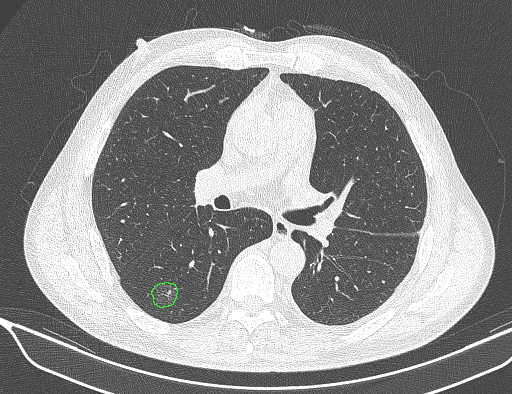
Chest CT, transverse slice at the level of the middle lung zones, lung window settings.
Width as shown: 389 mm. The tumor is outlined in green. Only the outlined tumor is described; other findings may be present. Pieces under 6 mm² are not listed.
FINDINGS: A ground-glass nodule is seen within the mid right lung, with aerated lung around it, posteriorly; it measures about 21 x 18 mm here.
Summary: Concerning for primary lung cancer.